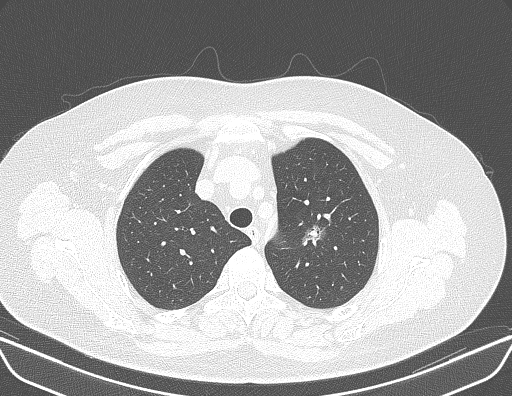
CT of the lungs, axial slice through the upper lungs, lung window.
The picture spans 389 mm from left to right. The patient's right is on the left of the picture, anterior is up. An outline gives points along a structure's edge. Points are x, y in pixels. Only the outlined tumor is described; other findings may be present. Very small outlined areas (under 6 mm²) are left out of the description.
Findings: Nodule in the upper left lung, surrounded by aerated lung, about 2.2 x 2.0 cm in this plane. Outline: 312,222 320,226 327,233 324,237 325,239 317,247 313,245 311,240 309,243 305,245 302,244 301,242 302,238 304,237 304,232 306,228.
IMPRESSION: Primary lung cancer should be considered.